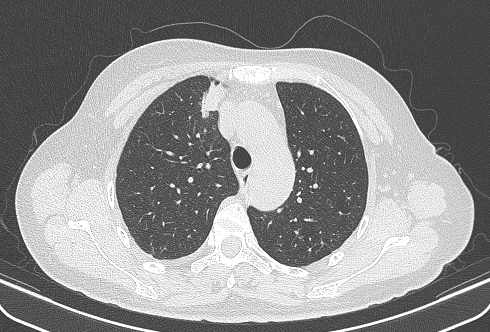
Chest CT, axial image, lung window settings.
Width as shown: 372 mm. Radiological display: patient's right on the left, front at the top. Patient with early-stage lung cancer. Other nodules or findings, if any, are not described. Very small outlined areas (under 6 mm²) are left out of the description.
Description: A solid nodule is seen in the upper right lung, anteriorly; it measures about 2.9 x 1.8 cm here.
Conclusion: In keeping with the known early-stage lung cancer.